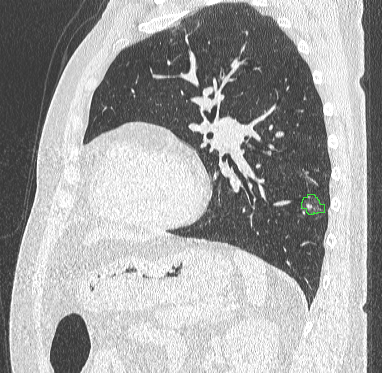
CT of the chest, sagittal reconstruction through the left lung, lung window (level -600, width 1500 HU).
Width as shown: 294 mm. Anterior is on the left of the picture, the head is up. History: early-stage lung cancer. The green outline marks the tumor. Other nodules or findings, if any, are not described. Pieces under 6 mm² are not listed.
Description: There is a nodule within the lower left lung, with aerated lung around it, posteriorly, measuring about 18 by 14 mm on this plane.
Impression: In keeping with the known early-stage lung cancer.